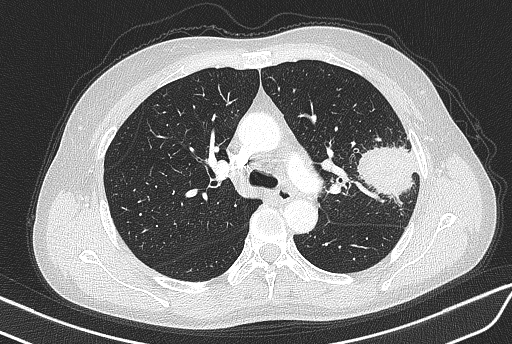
Thoracic CT, transverse slice, lung window.
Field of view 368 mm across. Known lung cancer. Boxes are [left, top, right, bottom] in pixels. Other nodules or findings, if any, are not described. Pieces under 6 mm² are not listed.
Description: A solid mass is seen in the left lung; it measures about 45 by 40 mm here. Its bounding box is [357, 145, 416, 194].
Impression: This is the known lung cancer.